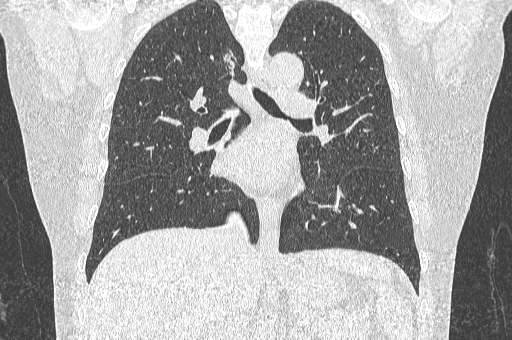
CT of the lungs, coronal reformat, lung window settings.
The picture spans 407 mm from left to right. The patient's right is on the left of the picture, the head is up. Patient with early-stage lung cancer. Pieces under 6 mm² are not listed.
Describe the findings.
Nodule in the upper right lung, about 18 by 12 mm in this plane. In keeping with the known early-stage lung cancer.